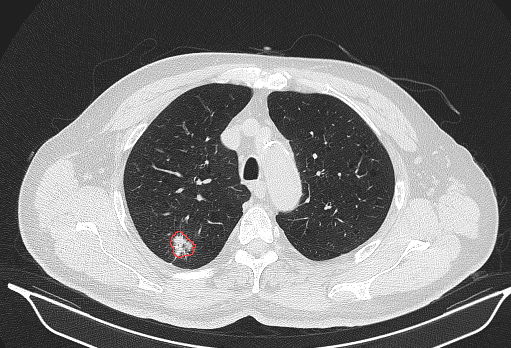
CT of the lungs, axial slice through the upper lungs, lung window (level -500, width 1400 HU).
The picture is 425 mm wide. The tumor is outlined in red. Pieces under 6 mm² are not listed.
On this image: This slice shows a solid nodule within the upper right lung, with aerated lung around it, toward the back, about 22 by 18 mm.
IMPRESSION: Concerning for primary lung cancer.